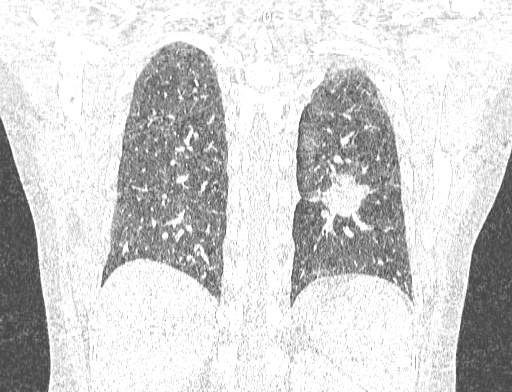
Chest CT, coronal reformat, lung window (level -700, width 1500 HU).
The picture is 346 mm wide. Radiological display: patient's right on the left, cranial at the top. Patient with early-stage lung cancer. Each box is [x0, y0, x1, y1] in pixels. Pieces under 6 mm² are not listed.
Solid mass within the lower left lung, about 34 x 31 mm in this plane. Its bounding box is [324, 173, 367, 218]. This is the known early-stage lung cancer.